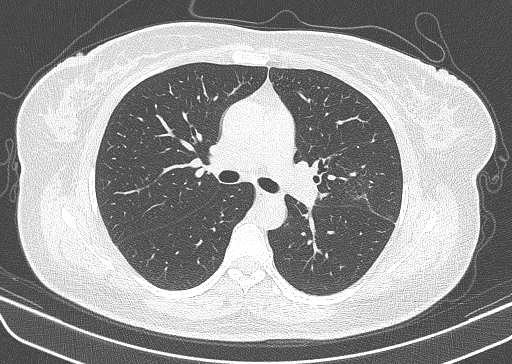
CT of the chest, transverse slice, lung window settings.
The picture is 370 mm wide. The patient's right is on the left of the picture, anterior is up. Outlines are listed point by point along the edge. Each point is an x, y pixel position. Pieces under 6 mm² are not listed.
On this image: Nodule within the left lung, with aerated lung around it, about 14 x 9 mm in this plane. The tumor is larger on the slices above. Its outline runs through 362,168 365,168 365,171 362,172 363,173 370,172 371,174 373,174 373,177 372,178 366,176 361,177 360,173 358,176 359,180 356,180 355,174.